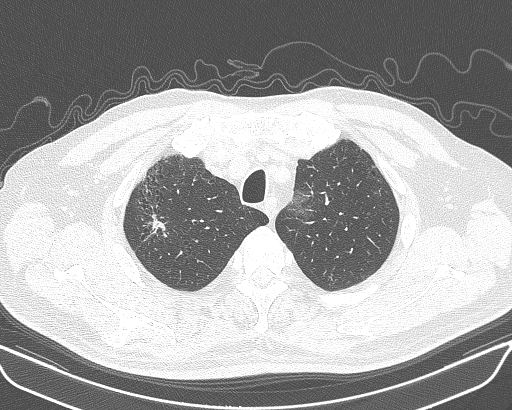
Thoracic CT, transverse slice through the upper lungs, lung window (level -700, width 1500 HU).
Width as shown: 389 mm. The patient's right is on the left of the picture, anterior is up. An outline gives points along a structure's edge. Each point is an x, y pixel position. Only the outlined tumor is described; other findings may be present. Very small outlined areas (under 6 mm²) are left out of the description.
Findings: Nodule in the upper right lung, surrounded by aerated lung, about 19 by 18 mm in this plane. Its outline runs through (152, 215) (161, 215) (163, 217) (166, 216) (164, 220) (168, 225) (168, 227) (166, 229) (166, 234) (164, 236) (162, 236) (158, 230) (150, 231) (147, 228) (149, 225) (148, 222).
Summary: Concerning for primary lung cancer.